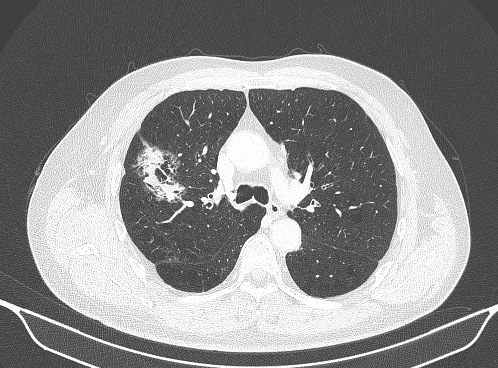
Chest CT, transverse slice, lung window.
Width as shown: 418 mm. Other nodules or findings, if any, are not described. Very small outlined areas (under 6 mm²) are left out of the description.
On this image: This slice shows a mass in the right lung, surrounded by aerated lung, about 57 by 48 mm.
Summary: Concerning for primary lung cancer.